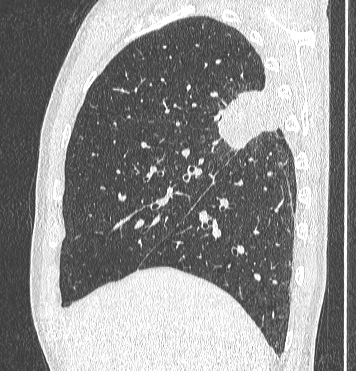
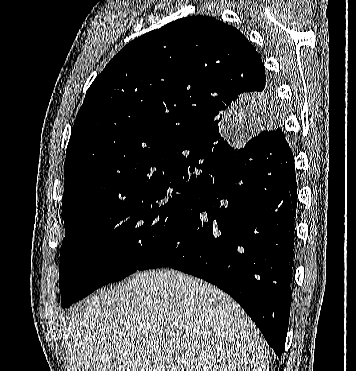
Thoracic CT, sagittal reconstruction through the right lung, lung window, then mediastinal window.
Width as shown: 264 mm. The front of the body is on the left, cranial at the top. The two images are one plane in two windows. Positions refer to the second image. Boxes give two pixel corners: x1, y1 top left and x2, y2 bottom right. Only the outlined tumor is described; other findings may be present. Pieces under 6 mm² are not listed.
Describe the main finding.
There is a solid mass within the right lung, posteriorly, measuring about 5.3 x 4.1 cm on this plane. Suspicious for primary lung cancer.
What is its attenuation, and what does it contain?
It has a median attenuation of about 45 HU.
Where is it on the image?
Location on the image: x1=217 y1=86 x2=282 y2=149.